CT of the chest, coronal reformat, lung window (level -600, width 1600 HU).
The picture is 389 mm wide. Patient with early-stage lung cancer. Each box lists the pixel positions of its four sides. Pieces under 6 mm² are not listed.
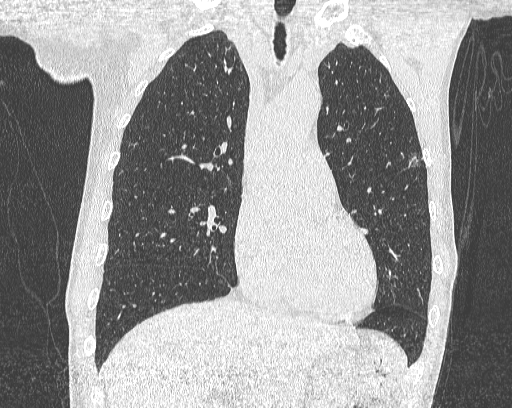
- Findings: This plane shows a nodule in the mid left lung, about 13 x 11 mm.
- Position: left=408, top=153, right=420, bottom=166.
- Impression: This is the known early-stage lung cancer.